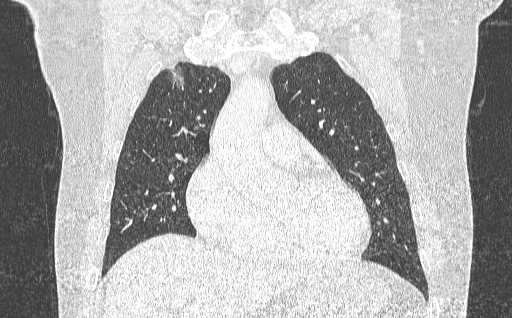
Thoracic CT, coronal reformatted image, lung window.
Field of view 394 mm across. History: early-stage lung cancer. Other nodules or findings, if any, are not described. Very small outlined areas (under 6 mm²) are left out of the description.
On this image: This plane shows a nodule in the upper right lung, about 19 x 14 mm.
IMPRESSION: This is the known early-stage lung cancer.